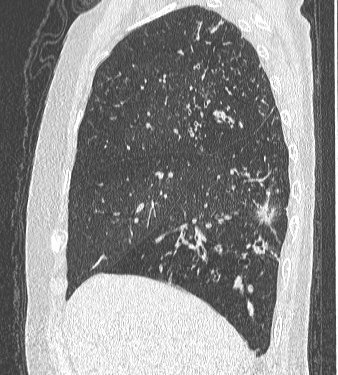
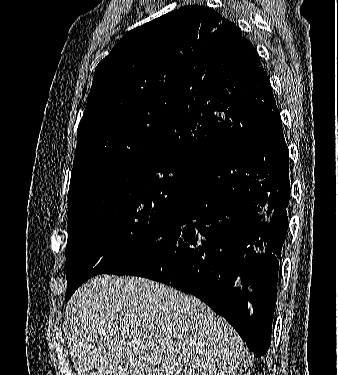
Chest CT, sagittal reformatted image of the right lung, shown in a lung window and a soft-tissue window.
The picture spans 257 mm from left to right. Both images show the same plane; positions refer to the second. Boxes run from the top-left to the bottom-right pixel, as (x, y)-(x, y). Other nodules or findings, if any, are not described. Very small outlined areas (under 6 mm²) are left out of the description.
FINDINGS: This plane shows a nodule in the right lung, surrounded by aerated lung, posteriorly, about 2.0 x 1.8 cm. Position: (255, 205)-(275, 225).
Summary: Concerning for primary lung cancer.